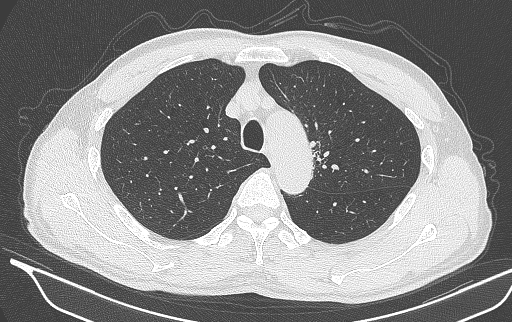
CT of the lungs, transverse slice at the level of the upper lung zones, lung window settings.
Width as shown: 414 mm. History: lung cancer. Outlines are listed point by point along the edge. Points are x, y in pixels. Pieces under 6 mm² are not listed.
Findings: A lesion is seen in the upper left lung; it measures about 16 by 12 mm here. The tumor is larger on the slices above. Outline: 316,141 318,141 322,144 321,150 322,156 318,159 316,159 312,156 312,152 309,148 310,144 312,142.